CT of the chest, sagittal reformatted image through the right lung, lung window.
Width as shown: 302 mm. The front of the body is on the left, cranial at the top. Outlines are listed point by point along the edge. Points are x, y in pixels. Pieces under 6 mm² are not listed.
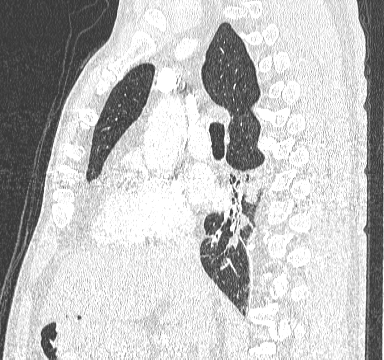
There is a solid mass within the mid right lung, toward the back, measuring about 3.0 x 2.6 cm on this plane. Outline: 233,173 262,173 263,174 262,181 258,181 254,183 257,187 257,193 256,197 254,198 254,204 247,205 246,204 247,196 241,195 238,192 238,189 236,187 232,186 233,182 232,174. Concerning for primary lung cancer.